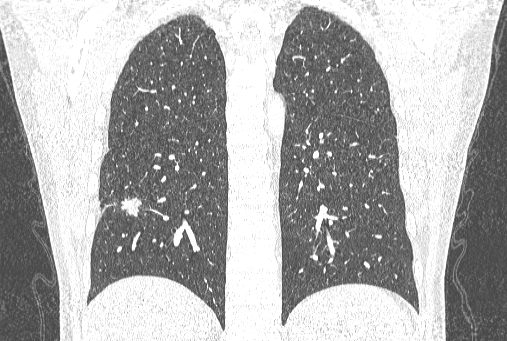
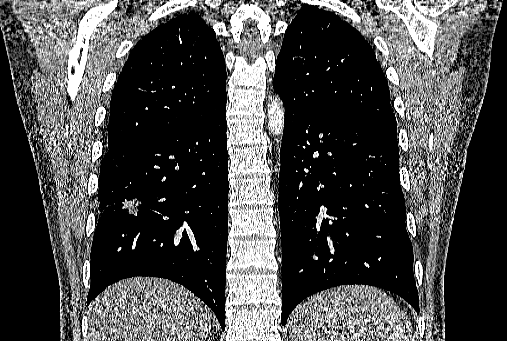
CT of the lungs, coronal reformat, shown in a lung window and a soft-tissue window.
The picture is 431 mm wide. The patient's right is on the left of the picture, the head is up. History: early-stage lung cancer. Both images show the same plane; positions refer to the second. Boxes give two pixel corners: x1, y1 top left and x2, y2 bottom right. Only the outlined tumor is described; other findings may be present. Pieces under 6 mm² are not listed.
Description: This plane shows a solid nodule within the lower right lung, with aerated lung around it, about 2.0 x 1.7 cm. Position: x1=121 y1=195 x2=142 y2=216.
Summary: In keeping with the known early-stage lung cancer.